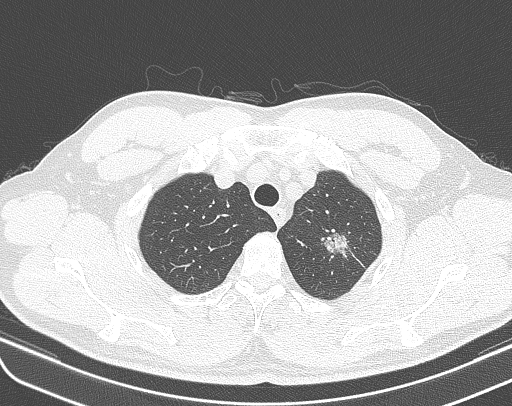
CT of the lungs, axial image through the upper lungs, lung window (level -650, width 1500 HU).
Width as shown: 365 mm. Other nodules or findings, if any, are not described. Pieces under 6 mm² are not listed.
On this image: This slice shows a nodule in the upper left lung, surrounded by aerated lung, about 1.9 x 1.7 cm.
IMPRESSION: Suspicious for primary lung cancer.